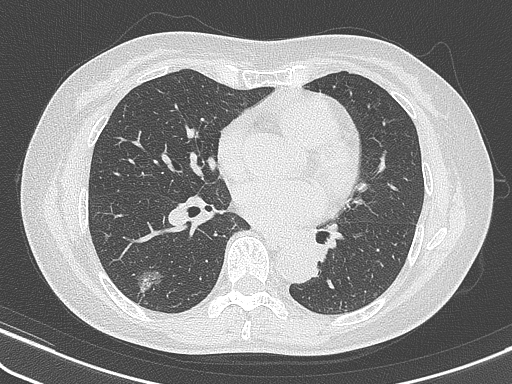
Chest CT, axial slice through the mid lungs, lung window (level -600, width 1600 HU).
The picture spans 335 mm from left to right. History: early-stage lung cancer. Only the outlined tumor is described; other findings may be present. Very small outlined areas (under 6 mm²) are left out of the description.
FINDINGS: A nodule is seen in the mid right lung, surrounded by aerated lung, toward the back; it measures about 18 by 14 mm here.
IMPRESSION: In keeping with the known early-stage lung cancer.